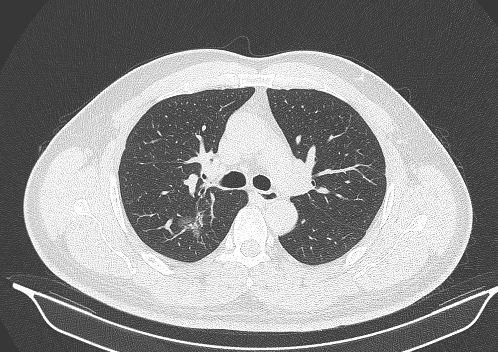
CT of the chest, axial image, lung window.
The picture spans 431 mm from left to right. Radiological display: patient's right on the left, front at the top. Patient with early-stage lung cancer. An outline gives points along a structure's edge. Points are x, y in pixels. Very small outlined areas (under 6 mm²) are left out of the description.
FINDINGS: A nodule is seen in the right lung, surrounded by aerated lung, toward the back; it measures about 29 x 23 mm here. Its outline runs through 198,212 203,217 201,225 202,230 206,235 206,238 203,240 202,240 203,235 201,233 198,233 195,237 189,229 185,232 182,231 181,227 178,223 180,218 183,216 191,215 193,217.
Summary: In keeping with the known early-stage lung cancer.